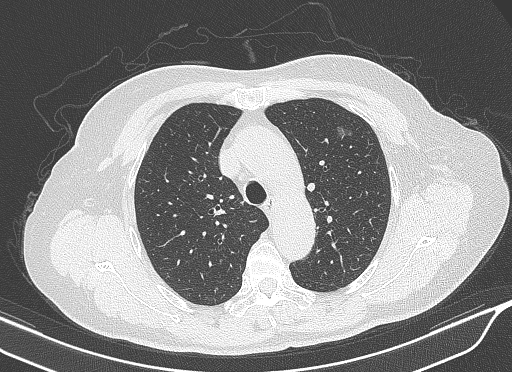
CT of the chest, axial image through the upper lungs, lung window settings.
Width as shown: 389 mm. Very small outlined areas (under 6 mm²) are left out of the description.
Findings: Nodule in the upper left lung, surrounded by aerated lung, anteriorly, about 15 x 10 mm in this plane.
Impression: Suspicious for primary lung cancer.